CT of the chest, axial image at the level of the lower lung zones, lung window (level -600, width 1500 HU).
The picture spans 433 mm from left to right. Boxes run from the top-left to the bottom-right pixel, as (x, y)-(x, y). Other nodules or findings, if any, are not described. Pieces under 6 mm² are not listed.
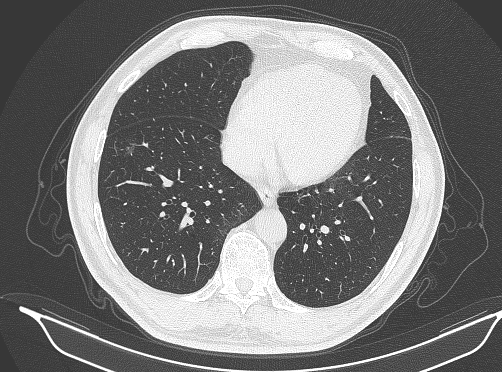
A pure ground-glass nodule is seen within the lower right lung, with aerated lung around it; it measures about 12 x 11 mm here. Its bounding box is (125, 142)-(137, 155). Suspicious for primary lung cancer.